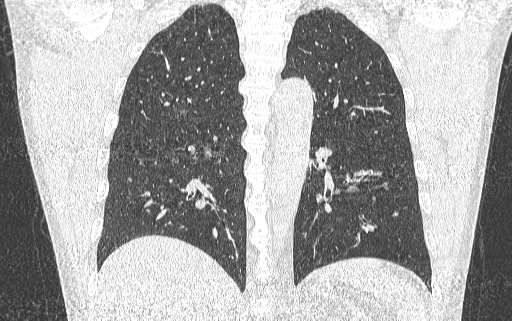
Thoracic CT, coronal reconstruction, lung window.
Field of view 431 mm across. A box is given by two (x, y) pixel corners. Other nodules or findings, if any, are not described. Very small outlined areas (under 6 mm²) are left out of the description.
Nodule within the mid right lung, with aerated lung around it, about 16 x 12 mm in this plane. It lies within (172, 106)-(189, 119). Concerning for primary lung cancer.